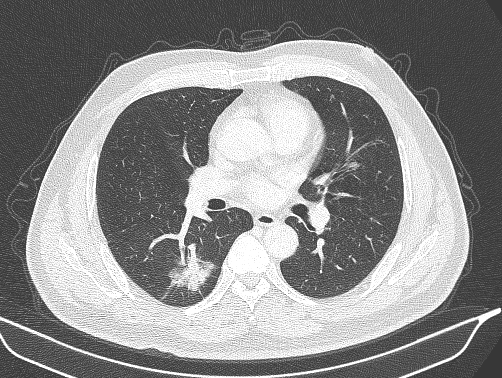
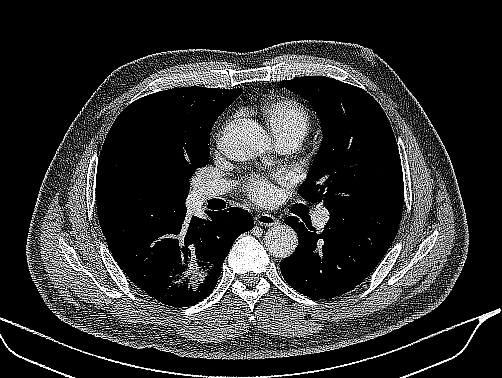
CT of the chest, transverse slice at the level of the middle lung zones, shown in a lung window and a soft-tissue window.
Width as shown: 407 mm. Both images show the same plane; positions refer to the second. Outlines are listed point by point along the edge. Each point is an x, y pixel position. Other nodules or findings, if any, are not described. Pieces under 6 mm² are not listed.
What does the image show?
A mass is seen within the mid right lung, posteriorly; it measures about 37 by 32 mm here. Primary lung cancer should be considered.
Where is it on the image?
Its edge follows 182,256 190,258 195,257 198,259 205,258 209,262 211,267 209,271 210,273 200,288 193,290 184,287 183,288 172,287 170,277 168,276 167,273 168,271 175,269 176,258.